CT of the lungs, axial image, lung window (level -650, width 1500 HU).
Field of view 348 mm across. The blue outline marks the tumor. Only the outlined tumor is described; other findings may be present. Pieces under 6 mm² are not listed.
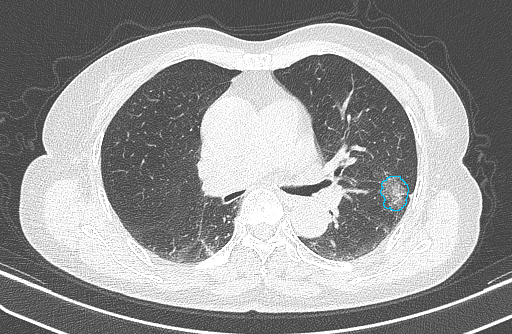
- Findings: A nodule is seen within the mid left lung, with aerated lung around it; it measures about 23 x 18 mm here.
- Impression: Primary lung cancer should be considered.